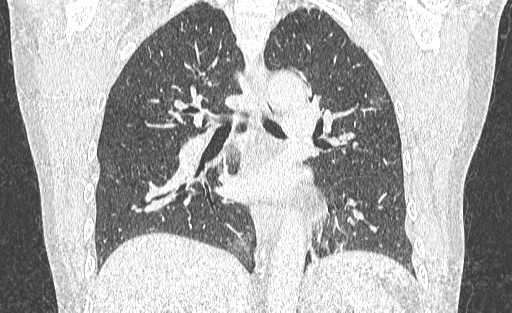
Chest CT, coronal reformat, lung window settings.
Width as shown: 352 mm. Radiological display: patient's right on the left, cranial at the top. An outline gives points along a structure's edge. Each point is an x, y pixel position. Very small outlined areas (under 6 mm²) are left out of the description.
Description: This plane shows a nodule in the left lung, surrounded by aerated lung, about 14 by 12 mm. Its edge follows 375,93 382,93 383,96 387,99 386,104 383,106 381,110 378,110 376,107 374,110 371,105 371,100.
Impression: Suspicious for primary lung cancer.